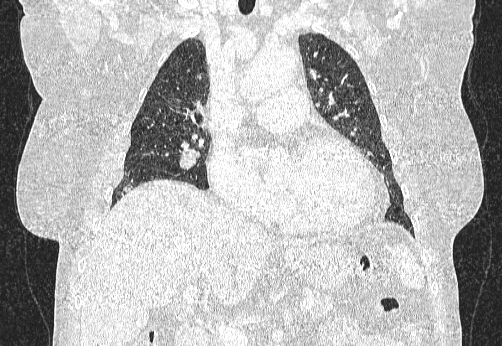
Thoracic CT, coronal reformat, lung window settings.
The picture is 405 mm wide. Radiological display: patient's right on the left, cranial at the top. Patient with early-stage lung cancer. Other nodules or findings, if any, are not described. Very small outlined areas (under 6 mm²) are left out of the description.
Findings: Solid nodule in the lower right lung, surrounded by aerated lung, about 22 x 19 mm in this plane.
Summary: This is the known early-stage lung cancer.